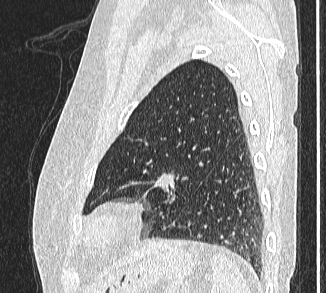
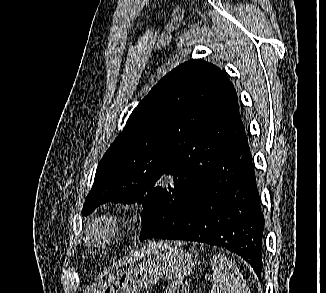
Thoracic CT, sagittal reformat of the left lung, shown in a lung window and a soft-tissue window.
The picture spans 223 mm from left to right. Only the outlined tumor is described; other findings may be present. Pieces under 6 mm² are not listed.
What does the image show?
Solid nodule in the lower left lung, surrounded by aerated lung, about 1.5 x 1.4 cm in this plane. Suspicious for primary lung cancer.